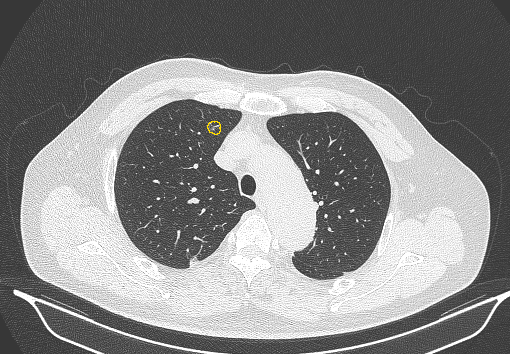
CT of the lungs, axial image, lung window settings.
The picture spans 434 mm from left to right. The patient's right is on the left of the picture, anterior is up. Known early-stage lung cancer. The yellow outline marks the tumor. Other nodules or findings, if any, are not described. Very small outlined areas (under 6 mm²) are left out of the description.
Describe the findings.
There is a nodule in the upper right lung, anteriorly, measuring about 11 x 10 mm on this slice. This is the known early-stage lung cancer.